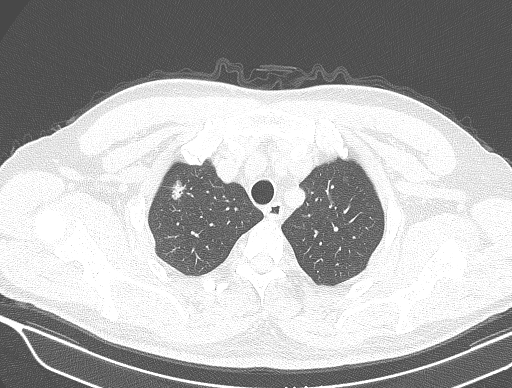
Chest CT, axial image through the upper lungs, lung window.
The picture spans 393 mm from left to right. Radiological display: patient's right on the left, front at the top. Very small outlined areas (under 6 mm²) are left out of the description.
Findings: A nodule is seen in the upper right lung, surrounded by aerated lung, anteriorly; it measures about 1.6 x 1.2 cm here.
Conclusion: Concerning for primary lung cancer.